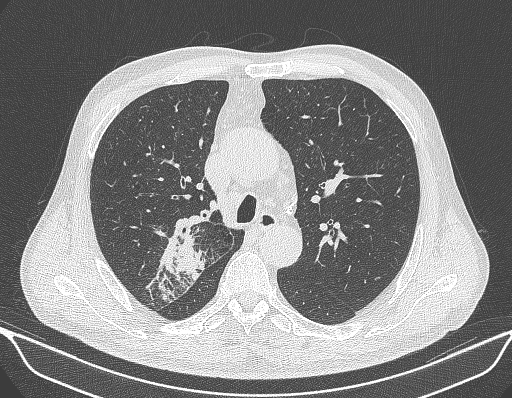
Thoracic CT, axial image, lung window.
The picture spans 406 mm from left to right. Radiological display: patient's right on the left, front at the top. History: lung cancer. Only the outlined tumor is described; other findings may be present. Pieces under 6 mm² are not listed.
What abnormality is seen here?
This slice shows a mass within the right lung, toward the back, about 3.8 x 3.6 cm. In keeping with the known lung cancer.